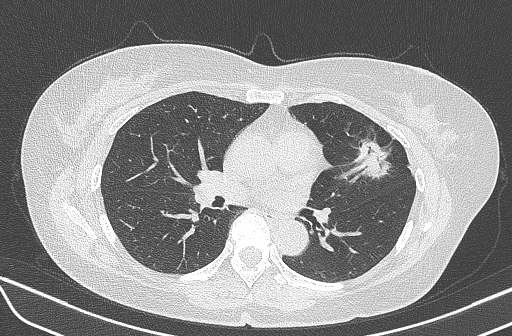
Thoracic CT, axial image, lung window settings.
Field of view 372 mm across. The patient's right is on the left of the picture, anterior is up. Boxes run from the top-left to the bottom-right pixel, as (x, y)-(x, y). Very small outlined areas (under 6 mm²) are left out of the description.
There is a solid mass within the mid left lung, with aerated lung around it, measuring about 32 x 31 mm on this slice. Position: (354, 140)-(389, 178). Concerning for primary lung cancer.